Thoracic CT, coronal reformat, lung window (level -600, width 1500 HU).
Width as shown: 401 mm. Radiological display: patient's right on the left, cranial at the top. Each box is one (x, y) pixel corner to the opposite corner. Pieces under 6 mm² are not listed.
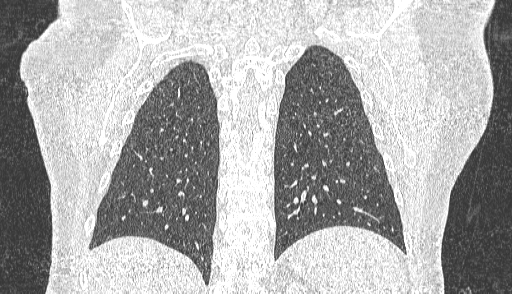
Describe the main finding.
There is a nodule in the lower right lung, surrounded by aerated lung, measuring about 9 by 7 mm on this plane. This plane passes near the tumor's edge.
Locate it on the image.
Location on the image: (120, 192) to (128, 201).